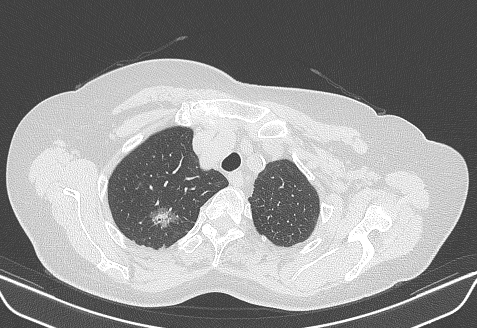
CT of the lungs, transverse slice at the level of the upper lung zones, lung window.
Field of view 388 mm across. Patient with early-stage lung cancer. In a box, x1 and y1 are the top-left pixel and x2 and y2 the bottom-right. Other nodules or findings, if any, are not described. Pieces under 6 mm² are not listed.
Findings: Lesion within the upper right lung, with aerated lung around it, toward the back, about 26 by 18 mm in this plane. It lies within x1=149 y1=207 x2=180 y2=228.
IMPRESSION: In keeping with the known early-stage lung cancer.